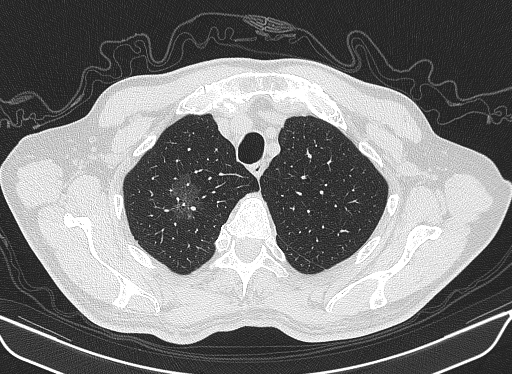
Chest CT, transverse slice at the level of the upper lung zones, lung window settings.
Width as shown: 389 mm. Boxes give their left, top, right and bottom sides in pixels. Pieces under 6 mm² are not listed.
This slice shows a mass within the upper right lung, with aerated lung around it, about 34 by 25 mm. Location on the image: left=169, top=175, right=200, bottom=218. Suspicious for primary lung cancer.